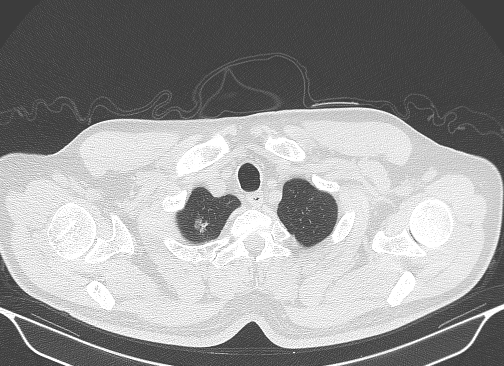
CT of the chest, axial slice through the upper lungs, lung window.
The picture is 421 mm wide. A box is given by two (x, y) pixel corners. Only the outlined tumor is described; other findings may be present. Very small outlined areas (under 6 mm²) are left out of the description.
FINDINGS: A nodule is seen in the upper right lung, surrounded by aerated lung; it measures about 2.0 x 1.6 cm here. It lies within (192, 214)-(214, 233).
IMPRESSION: Suspicious for primary lung cancer.